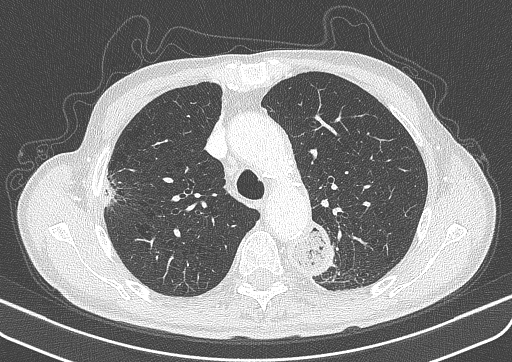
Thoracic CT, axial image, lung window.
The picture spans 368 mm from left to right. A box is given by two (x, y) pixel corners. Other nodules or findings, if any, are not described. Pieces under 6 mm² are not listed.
This slice shows a lesion in the right lung, about 18 x 8 mm. This slice lies near the upper end of the tumor. Position: (106, 181)-(116, 204).